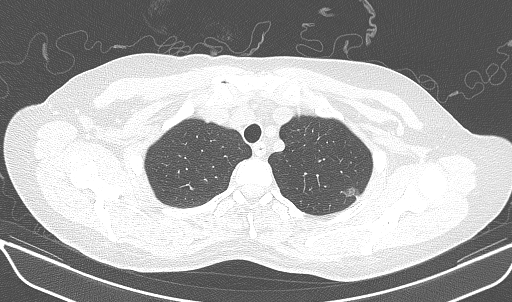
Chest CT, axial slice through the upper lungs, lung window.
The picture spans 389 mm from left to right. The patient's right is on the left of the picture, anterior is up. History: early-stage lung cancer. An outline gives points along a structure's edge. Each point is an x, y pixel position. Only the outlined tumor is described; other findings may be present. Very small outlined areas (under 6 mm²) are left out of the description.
Description: A nodule is seen in the upper left lung; it measures about 1.3 x 1.0 cm here. Its edge follows (348, 188) (355, 188) (359, 192) (359, 194) (354, 199) (352, 198) (349, 199) (345, 197) (343, 194) (344, 191) (346, 191).
IMPRESSION: In keeping with the known early-stage lung cancer.